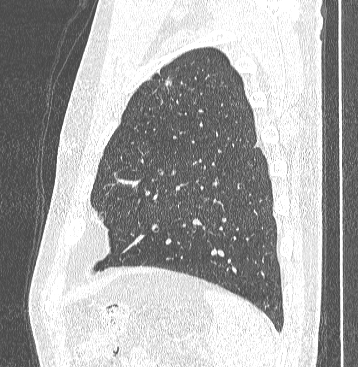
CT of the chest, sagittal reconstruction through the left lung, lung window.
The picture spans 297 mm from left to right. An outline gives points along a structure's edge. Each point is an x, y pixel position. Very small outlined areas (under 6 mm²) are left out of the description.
There is a nodule in the upper left lung, surrounded by aerated lung, measuring about 11 x 10 mm on this plane. Its edge follows (163, 78) (165, 80) (168, 80) (169, 78) (172, 80) (172, 86) (169, 87) (168, 89) (165, 86) (162, 86) (161, 80). Concerning for primary lung cancer.